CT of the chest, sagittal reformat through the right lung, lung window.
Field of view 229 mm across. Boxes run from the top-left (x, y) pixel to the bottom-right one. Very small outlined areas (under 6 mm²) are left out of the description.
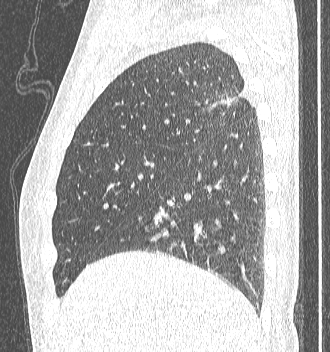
A lesion is seen within the right lung, with aerated lung around it, toward the back; it measures about 10 x 4 mm here. This plane passes near the tumor's edge. Location on the image: (217, 98) to (230, 101).